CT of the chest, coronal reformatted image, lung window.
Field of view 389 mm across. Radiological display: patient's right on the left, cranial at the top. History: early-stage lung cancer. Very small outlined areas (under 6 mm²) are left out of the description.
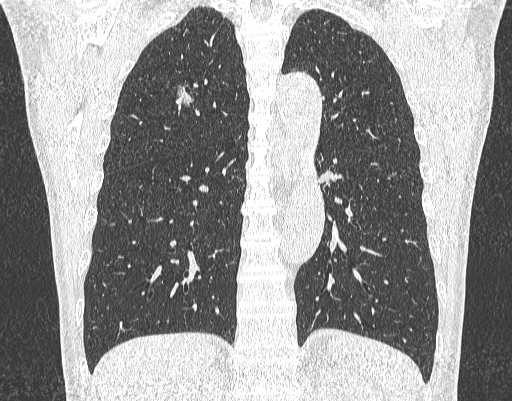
There is a nodule in the upper right lung, surrounded by aerated lung, measuring about 22 x 15 mm on this plane. In keeping with the known early-stage lung cancer.